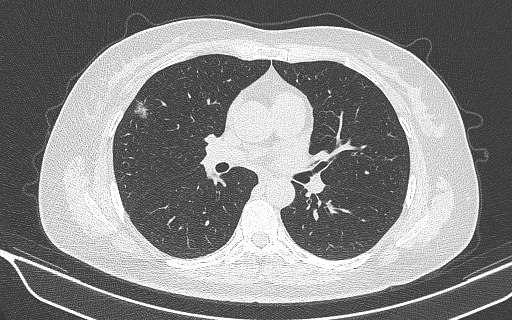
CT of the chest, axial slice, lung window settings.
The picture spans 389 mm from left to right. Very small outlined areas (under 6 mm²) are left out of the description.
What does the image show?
This slice shows a nodule within the mid right lung, with aerated lung around it, anteriorly, about 16 x 14 mm. Primary lung cancer should be considered.